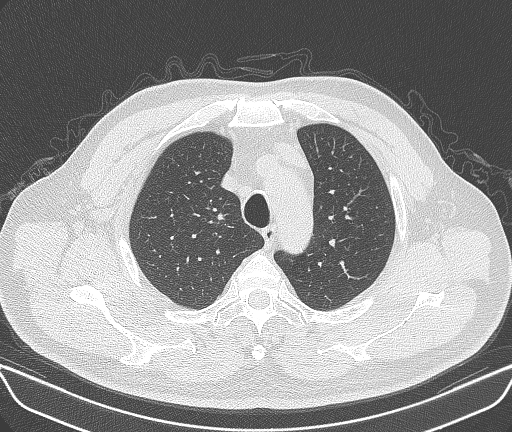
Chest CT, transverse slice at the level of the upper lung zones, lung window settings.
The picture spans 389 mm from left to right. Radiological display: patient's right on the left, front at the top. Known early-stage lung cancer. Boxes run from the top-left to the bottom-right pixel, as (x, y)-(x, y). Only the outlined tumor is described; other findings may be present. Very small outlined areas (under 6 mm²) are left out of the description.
{"findings": "Nodule within the upper right lung, about 12 x 9 mm in this plane. The tumor is larger on the slices below.", "position": "(212, 213)-(226, 224)."}